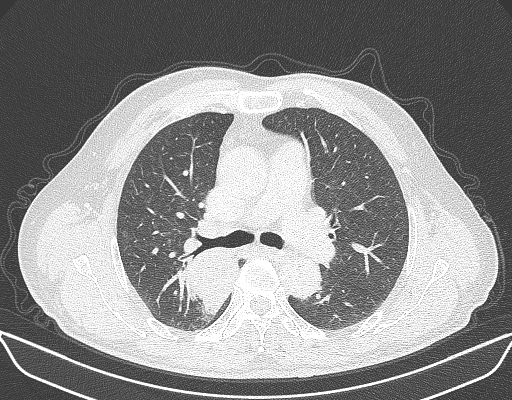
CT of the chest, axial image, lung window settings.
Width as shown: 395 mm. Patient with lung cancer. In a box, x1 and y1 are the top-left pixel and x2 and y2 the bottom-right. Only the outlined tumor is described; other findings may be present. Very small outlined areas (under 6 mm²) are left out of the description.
{"findings": "Solid mass in the right lung, toward the back, about 53 x 45 mm in this plane.", "position": "Its bounding box is x1=182 y1=246 x2=239 y2=313.", "impression": "In keeping with the known lung cancer."}